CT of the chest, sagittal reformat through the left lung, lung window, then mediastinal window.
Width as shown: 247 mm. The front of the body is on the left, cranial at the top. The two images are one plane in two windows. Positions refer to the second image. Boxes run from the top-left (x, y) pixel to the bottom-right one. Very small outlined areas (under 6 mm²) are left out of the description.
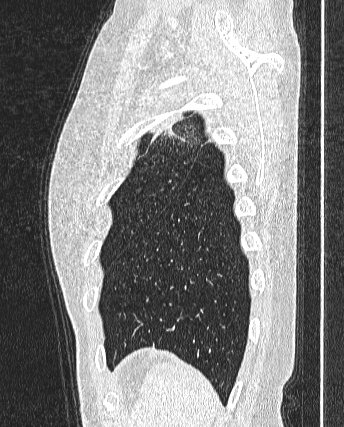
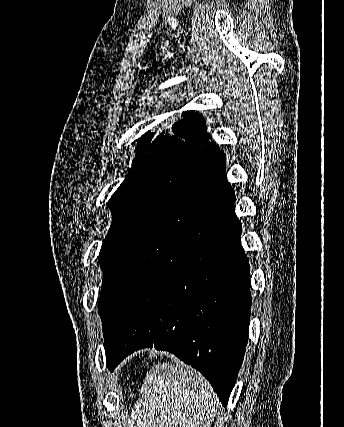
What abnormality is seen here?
There is a lesion in the left lung, measuring about 1.7 x 1.2 cm on this plane. This plane passes near the tumor's edge.
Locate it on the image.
It lies within (158, 118) to (177, 137).